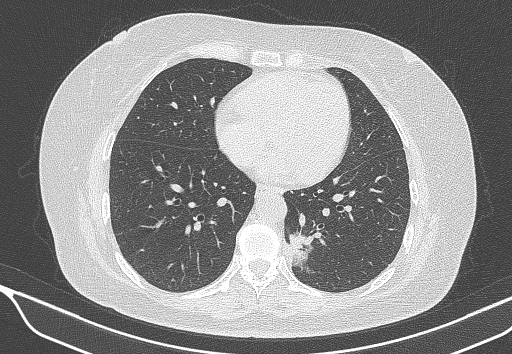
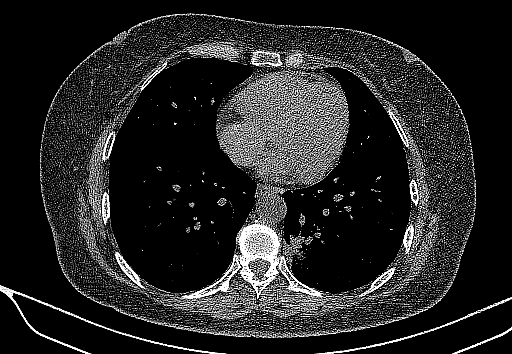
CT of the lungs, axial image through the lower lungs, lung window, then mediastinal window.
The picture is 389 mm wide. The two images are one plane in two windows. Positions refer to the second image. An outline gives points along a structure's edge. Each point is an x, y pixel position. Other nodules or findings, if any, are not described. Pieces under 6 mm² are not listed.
This slice shows a nodule within the lower left lung, toward the back, about 28 x 21 mm. Its outline runs through 295,231 306,236 309,236 308,238 311,241 310,244 313,247 305,264 301,266 299,265 296,267 289,263 290,259 287,254 289,250 286,242 290,234. Primary lung cancer should be considered.